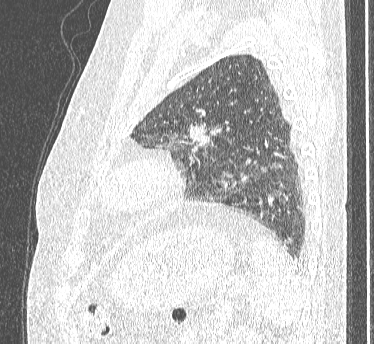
CT of the chest, sagittal reformat through the left lung, lung window.
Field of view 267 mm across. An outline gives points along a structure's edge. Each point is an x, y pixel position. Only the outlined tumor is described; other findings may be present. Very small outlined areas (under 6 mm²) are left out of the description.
This plane shows a nodule within the mid left lung, with aerated lung around it, about 19 x 13 mm. Outline: (199, 125) (203, 129) (202, 133) (203, 136) (209, 133) (212, 139) (210, 145) (207, 146) (202, 145) (201, 143) (197, 143) (194, 139) (190, 138) (189, 136) (190, 130) (195, 126). Primary lung cancer should be considered.